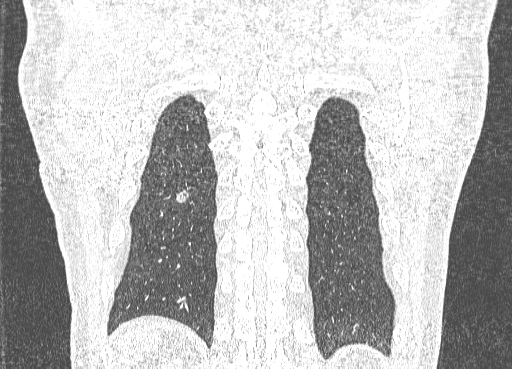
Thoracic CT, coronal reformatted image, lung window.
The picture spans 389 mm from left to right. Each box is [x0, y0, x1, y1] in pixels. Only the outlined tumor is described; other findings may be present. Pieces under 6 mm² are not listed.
On this image: A nodule is seen within the right lung, with aerated lung around it; it measures about 15 by 10 mm here. Its bounding box is [174, 190, 190, 202].
IMPRESSION: Concerning for primary lung cancer.